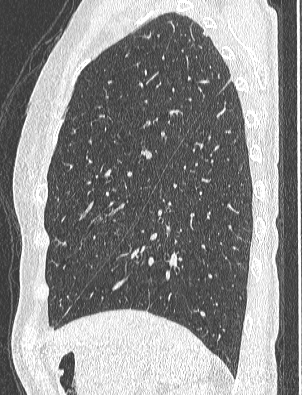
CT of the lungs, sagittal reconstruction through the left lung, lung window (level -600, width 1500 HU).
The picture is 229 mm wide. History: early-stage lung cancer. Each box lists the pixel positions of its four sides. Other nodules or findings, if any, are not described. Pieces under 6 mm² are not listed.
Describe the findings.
A nodule is seen in the lower left lung, surrounded by aerated lung; it measures about 8 by 6 mm here. This plane passes near the tumor's edge.
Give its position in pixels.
It lies within left=165, top=228, right=170, bottom=236.